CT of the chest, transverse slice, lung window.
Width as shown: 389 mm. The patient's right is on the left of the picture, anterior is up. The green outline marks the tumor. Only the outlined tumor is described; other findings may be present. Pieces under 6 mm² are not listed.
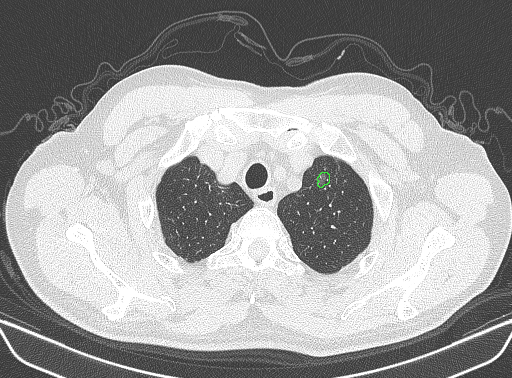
{"findings": "A nodule is seen within the upper left lung, with aerated lung around it, toward the front; it measures about 12 x 9 mm here. The tumor is larger on the slices below."}